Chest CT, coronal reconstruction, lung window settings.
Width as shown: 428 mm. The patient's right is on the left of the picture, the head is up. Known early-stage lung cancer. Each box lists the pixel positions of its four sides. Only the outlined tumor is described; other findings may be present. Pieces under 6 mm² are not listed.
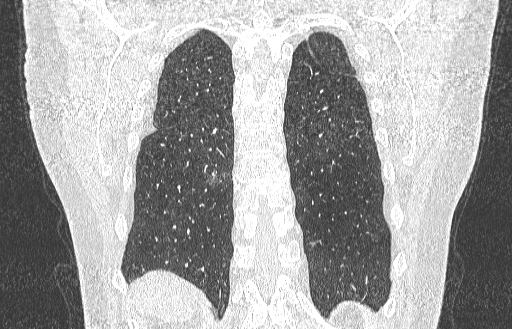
{"findings": "This plane shows a nodule in the right lung, about 20 x 14 mm.", "position": "It lies within left=210, top=171, right=230, bottom=184.", "impression": "In keeping with the known early-stage lung cancer."}